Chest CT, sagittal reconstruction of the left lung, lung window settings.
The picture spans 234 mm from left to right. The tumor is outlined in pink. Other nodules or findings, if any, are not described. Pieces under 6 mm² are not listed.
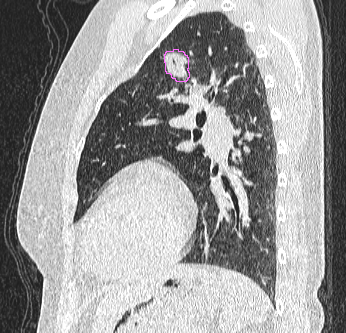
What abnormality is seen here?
There is a solid nodule in the upper left lung, surrounded by aerated lung, measuring about 23 by 17 mm on this plane. Primary lung cancer should be considered.